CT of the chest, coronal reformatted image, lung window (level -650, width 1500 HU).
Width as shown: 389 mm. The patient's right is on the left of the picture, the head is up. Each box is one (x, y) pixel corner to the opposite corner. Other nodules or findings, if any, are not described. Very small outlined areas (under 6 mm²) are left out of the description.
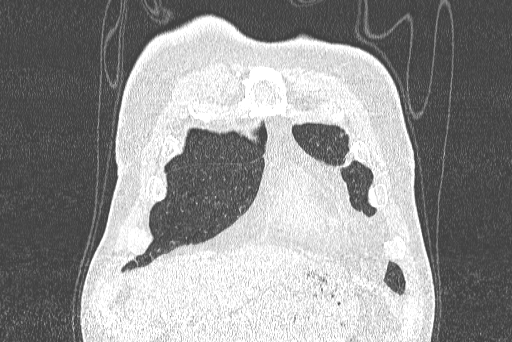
{"findings": "There is a nodule within the mid left lung, measuring about 11 x 6 mm on this plane. Only the margin of the tumor lies in this plane.", "position": "(343, 154) to (350, 166)."}